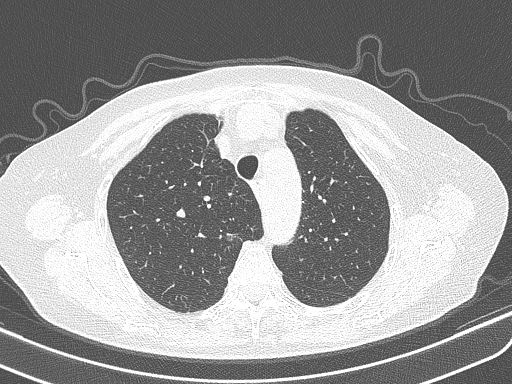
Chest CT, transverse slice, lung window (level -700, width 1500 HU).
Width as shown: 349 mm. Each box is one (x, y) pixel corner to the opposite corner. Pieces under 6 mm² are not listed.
- Findings: A nodule is seen in the upper right lung; it measures about 11 x 7 mm here. The tumor is larger on the slices below.
- Position: Its bounding box is (226, 232) to (240, 241).